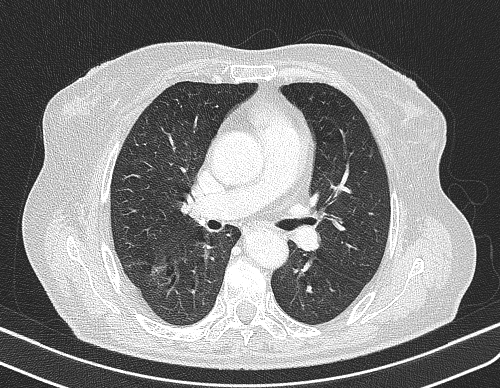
Chest CT, axial image through the mid lungs, lung window settings.
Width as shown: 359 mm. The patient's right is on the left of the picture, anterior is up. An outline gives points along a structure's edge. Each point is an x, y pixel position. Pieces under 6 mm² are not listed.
Nodule in the mid right lung, surrounded by aerated lung, posteriorly, about 9 by 6 mm in this plane. The tumor is larger on the slices below. Its edge follows 152,267 159,269 160,272 162,269 161,275 158,275 157,271 152,270.